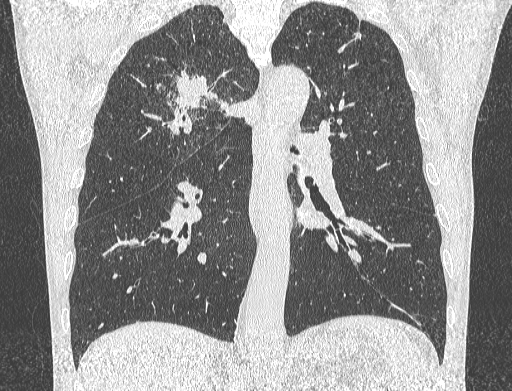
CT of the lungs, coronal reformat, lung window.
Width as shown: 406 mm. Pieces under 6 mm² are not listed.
FINDINGS: This plane shows a mass within the upper right lung, with aerated lung around it, about 3.4 x 3.0 cm. This plane passes near the tumor's edge.